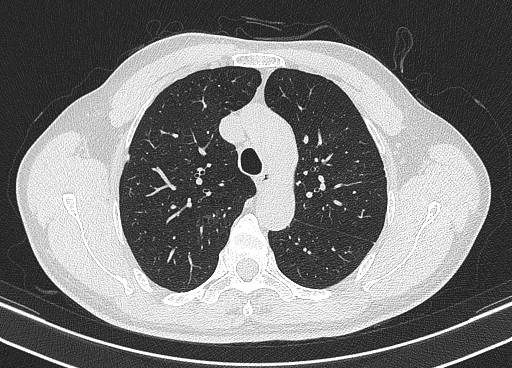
CT of the chest, axial slice through the upper lungs, lung window settings.
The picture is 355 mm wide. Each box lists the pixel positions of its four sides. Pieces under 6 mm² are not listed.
This slice shows a nodule in the upper right lung, about 18 x 12 mm. Its bounding box is left=197, top=211, right=219, bottom=229. Suspicious for primary lung cancer.